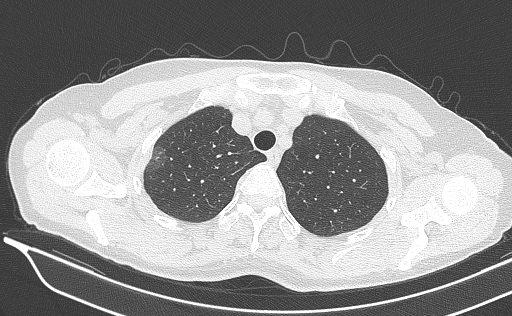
CT of the lungs, axial slice at the level of the upper lung zones, lung window (level -600, width 1500 HU).
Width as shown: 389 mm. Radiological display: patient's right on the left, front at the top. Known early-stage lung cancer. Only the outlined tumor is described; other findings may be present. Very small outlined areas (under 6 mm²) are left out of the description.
Description: A nodule is seen within the upper right lung; it measures about 23 by 16 mm here.
Conclusion: This is the known early-stage lung cancer.